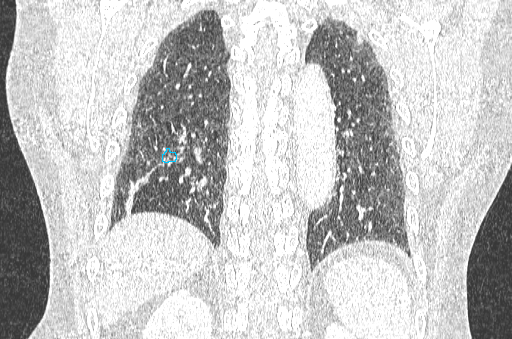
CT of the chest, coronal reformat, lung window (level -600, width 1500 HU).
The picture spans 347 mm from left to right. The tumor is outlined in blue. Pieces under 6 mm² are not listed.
{"findings": "A lesion is seen in the right lung, surrounded by aerated lung; it measures about 10 x 10 mm here. Only the margin of the tumor lies in this plane."}